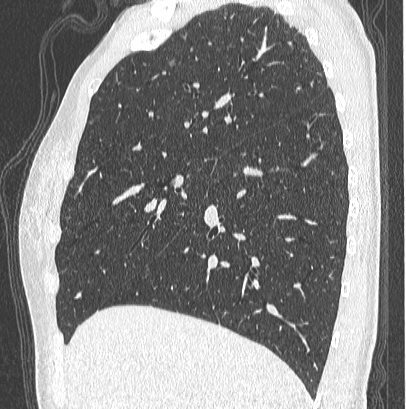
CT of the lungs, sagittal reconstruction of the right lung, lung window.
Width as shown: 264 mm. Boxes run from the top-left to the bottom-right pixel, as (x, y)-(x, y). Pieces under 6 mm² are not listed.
Findings: Nodule in the upper right lung, surrounded by aerated lung, anteriorly, about 7 x 6 mm in this plane. Only the margin of the tumor lies in this plane. Location on the image: (161, 69)-(170, 76).